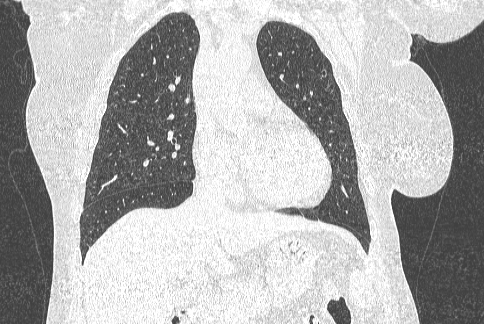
CT of the lungs, coronal reformatted image, lung window (level -650, width 1500 HU).
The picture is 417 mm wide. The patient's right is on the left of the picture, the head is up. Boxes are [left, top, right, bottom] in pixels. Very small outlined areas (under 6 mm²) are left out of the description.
FINDINGS: This plane shows a nodule within the upper left lung, with aerated lung around it, about 1.4 x 1.2 cm. Its bounding box is [314, 68, 328, 79].
Impression: Concerning for primary lung cancer.